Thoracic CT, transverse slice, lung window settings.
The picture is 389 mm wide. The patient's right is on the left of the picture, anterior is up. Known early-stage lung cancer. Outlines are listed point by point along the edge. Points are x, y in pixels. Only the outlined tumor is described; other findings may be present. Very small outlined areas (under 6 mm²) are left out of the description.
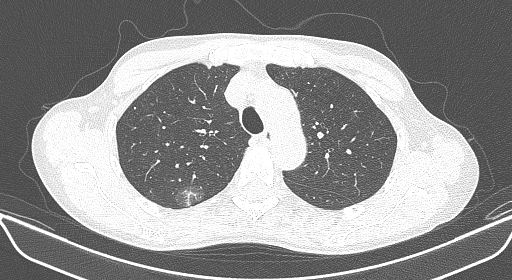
On this image: A nodule is seen in the upper right lung, posteriorly; it measures about 23 by 15 mm here. Its edge follows (191, 186) (193, 187) (195, 186) (201, 189) (203, 196) (201, 200) (198, 201) (197, 203) (195, 204) (193, 203) (182, 207) (174, 201) (175, 197) (178, 192) (186, 187) (188, 188).
Summary: In keeping with the known early-stage lung cancer.